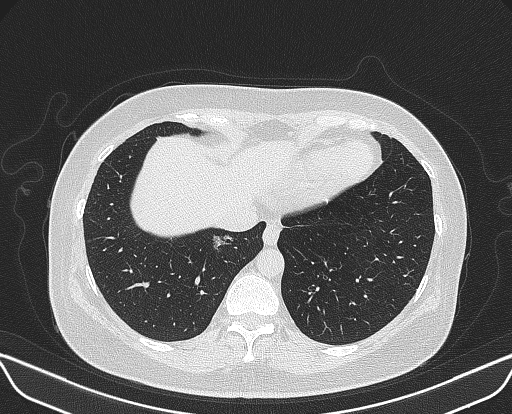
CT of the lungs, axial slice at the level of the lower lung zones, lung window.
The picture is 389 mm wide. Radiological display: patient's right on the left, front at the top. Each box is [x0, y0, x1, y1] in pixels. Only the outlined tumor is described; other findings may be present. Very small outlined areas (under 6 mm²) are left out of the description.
Nodule within the lower right lung, about 1.6 x 1.4 cm in this plane. Location on the image: [213, 234, 232, 252]. Suspicious for primary lung cancer.